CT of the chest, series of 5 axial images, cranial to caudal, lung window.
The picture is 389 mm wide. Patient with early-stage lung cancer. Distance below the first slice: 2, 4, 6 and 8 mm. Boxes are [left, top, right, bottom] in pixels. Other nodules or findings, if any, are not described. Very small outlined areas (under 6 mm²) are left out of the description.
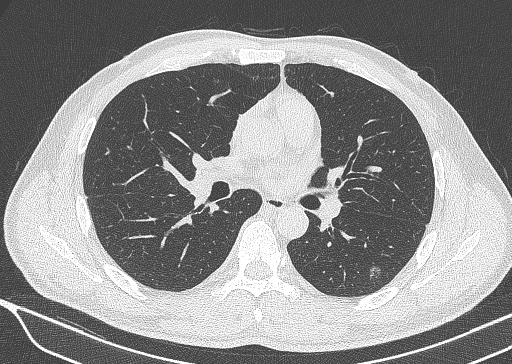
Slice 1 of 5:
A nodule is seen in the mid left lung, surrounded by aerated lung, toward the back; it measures about 11 x 11 mm here. Location on the image: [369, 265, 381, 278].
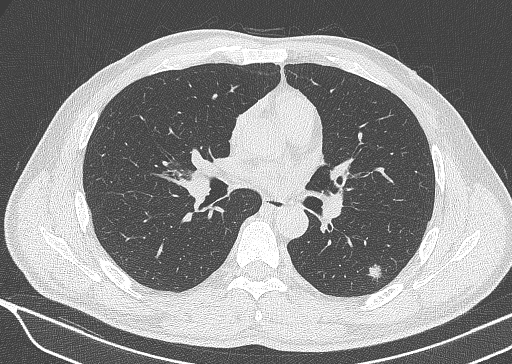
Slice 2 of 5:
The solid nodule measures about 12 x 10 mm here. Its bounding box is [369, 264, 381, 278].
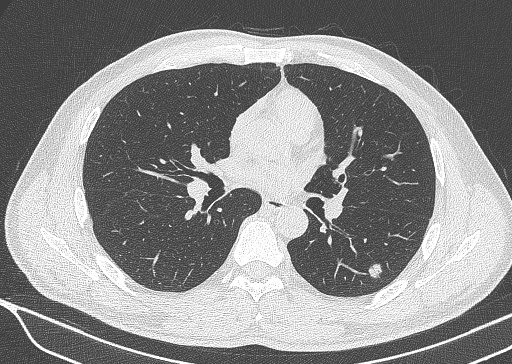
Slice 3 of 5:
The solid nodule measures about 1.3 x 1.0 cm here. Location on the image: [369, 263, 382, 279].
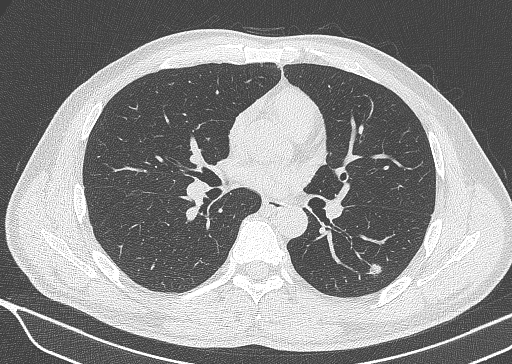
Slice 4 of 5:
It measures about 12 by 9 mm on this slice. It lies within [370, 264, 381, 278].
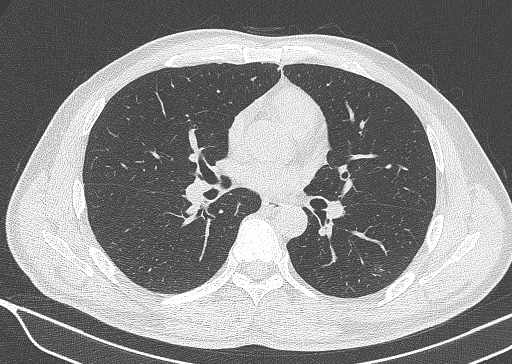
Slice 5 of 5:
It measures about 10 x 8 mm on this slice. Position: [371, 264, 380, 275].
Summary: The solid nodule measures 1.3 x 1.0 cm at its widest and spans 12 mm craniocaudally. In keeping with the known early-stage lung cancer.